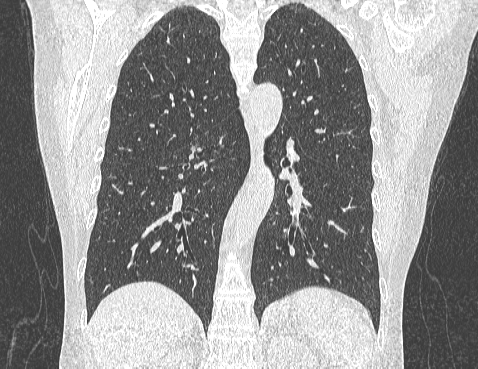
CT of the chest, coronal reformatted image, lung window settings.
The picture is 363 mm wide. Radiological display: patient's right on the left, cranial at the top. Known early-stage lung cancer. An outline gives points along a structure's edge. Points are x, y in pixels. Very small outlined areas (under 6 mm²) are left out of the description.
- Findings: This plane shows a nodule within the mid right lung, about 1.0 x 1.0 cm.
- Position: 197,142 201,146 202,150 201,152 196,152 195,150 192,153 191,146 193,143 195,145.
- Impression: This is the known early-stage lung cancer.